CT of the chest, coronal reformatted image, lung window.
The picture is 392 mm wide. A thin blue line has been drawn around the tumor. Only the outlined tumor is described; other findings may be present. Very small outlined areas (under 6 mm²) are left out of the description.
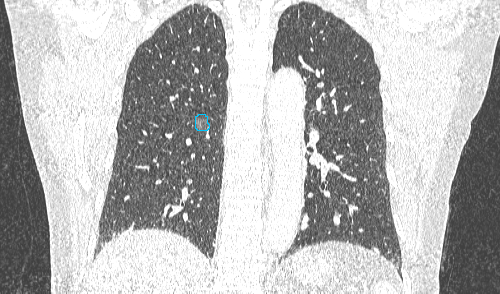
FINDINGS: A nodule is seen in the mid right lung, surrounded by aerated lung; it measures about 1.3 x 1.1 cm here.
IMPRESSION: Primary lung cancer should be considered.